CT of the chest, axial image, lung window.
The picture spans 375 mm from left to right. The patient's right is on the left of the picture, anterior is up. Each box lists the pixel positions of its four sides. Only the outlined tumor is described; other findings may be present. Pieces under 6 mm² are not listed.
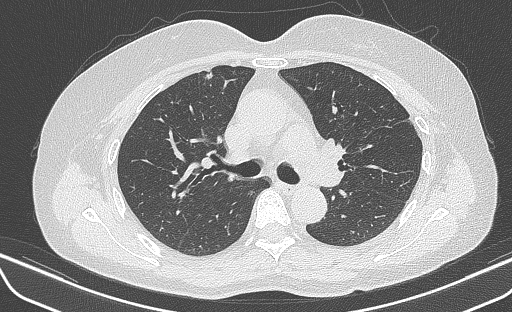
Findings: This slice shows a nodule in the right lung, anteriorly, about 8 by 6 mm. This slice lies near the upper end of the tumor. Position: left=204, top=72, right=213, bottom=80.